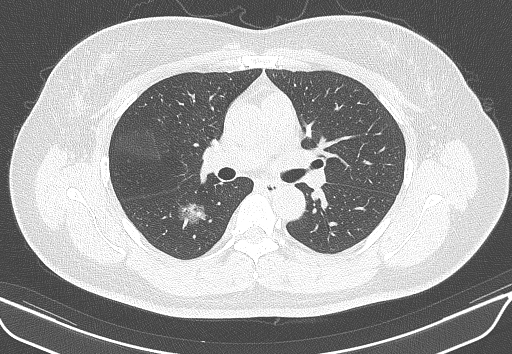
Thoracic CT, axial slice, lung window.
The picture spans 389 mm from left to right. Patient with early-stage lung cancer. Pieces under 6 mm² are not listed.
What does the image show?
Nodule within the mid right lung, with aerated lung around it, posteriorly, about 22 by 17 mm in this plane. This is the known early-stage lung cancer.